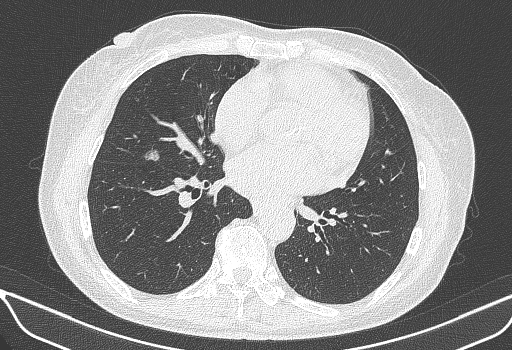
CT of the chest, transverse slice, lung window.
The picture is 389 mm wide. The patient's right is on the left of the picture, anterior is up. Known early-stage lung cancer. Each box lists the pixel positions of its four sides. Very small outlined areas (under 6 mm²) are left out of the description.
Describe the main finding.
This slice shows a nodule within the right lung, with aerated lung around it, about 1.2 x 1.1 cm. In keeping with the known early-stage lung cancer.
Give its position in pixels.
It lies within left=145, top=149, right=159, bottom=160.